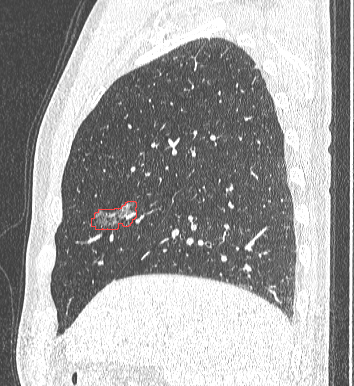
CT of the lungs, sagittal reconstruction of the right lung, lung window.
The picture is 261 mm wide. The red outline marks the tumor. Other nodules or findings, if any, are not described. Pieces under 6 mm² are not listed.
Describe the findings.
A mass is seen within the lower right lung, with aerated lung around it, anteriorly; it measures about 36 x 20 mm here. Concerning for primary lung cancer.